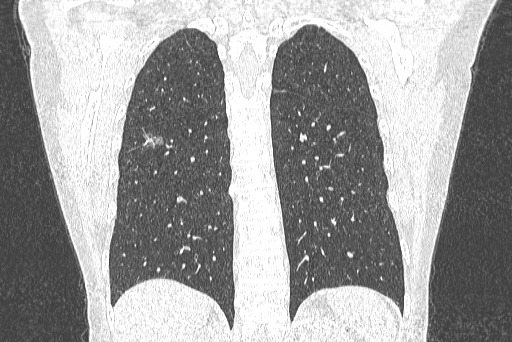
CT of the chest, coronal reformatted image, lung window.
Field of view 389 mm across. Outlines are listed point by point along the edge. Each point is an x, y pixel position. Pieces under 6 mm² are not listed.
Findings: A nodule is seen in the mid right lung, surrounded by aerated lung; it measures about 1.9 x 1.5 cm here. Outline: 143,132 148,132 149,134 152,132 155,136 159,136 163,140 163,145 160,148 155,148 154,145 147,145 143,148 140,145 141,142 145,140 145,138 143,137.
Summary: Primary lung cancer should be considered.